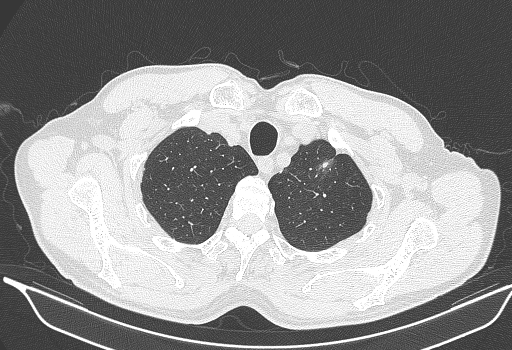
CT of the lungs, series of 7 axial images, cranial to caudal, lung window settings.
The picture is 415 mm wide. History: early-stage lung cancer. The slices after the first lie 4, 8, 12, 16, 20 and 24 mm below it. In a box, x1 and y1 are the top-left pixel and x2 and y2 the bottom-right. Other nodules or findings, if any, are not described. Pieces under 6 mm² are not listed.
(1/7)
This slice shows a nodule within the upper left lung, with aerated lung around it, anteriorly, about 1.5 x 1.0 cm. This slice lies near the upper end of the tumor.
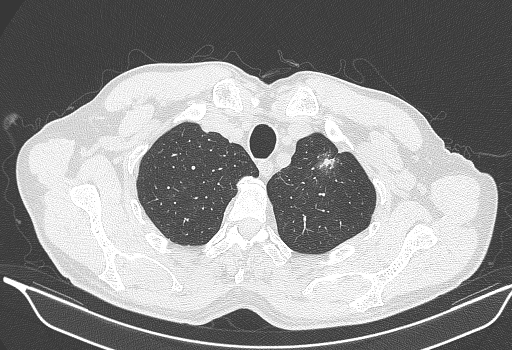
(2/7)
The nodule measures about 18 x 16 mm here.
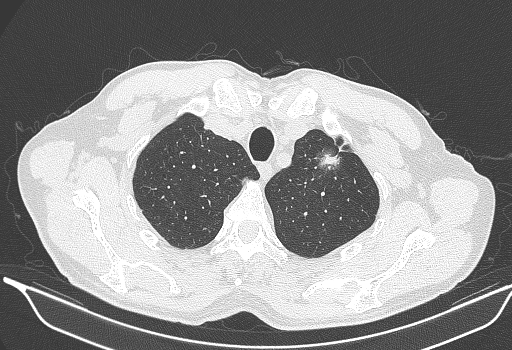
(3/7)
At this level it is about 2.0 x 1.8 cm.
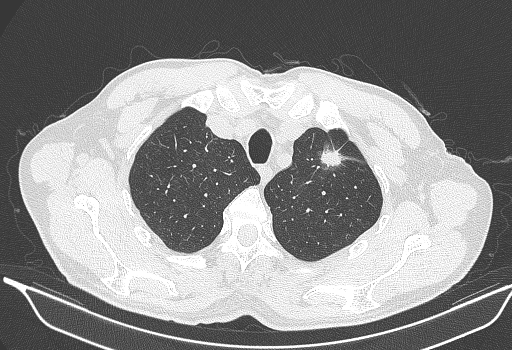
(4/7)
At this level it is about 23 x 21 mm.
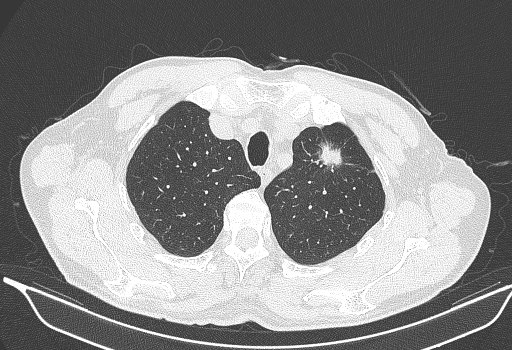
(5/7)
At this level it is about 24 x 20 mm.
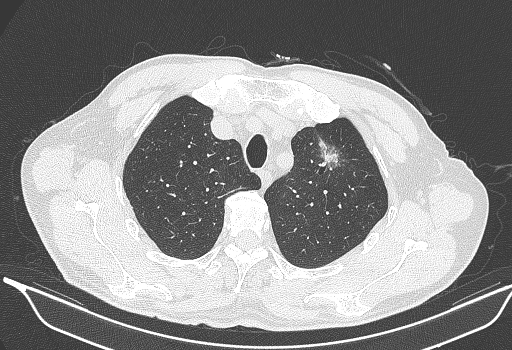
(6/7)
It measures about 23 by 16 mm on this slice.
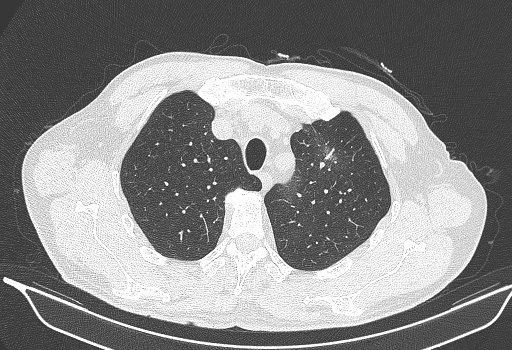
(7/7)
At this level it is about 12 x 9 mm. This slice lies near the lower end of the tumor. Its bounding box is x1=326 y1=147 x2=335 y2=160.
IMPRESSION: Solid nodule measuring 24 x 20 mm on its widest slice and 30 mm from top to bottom, volume about 6.2 mL. This is the known early-stage lung cancer.